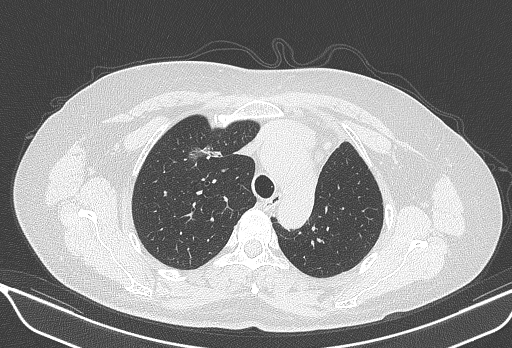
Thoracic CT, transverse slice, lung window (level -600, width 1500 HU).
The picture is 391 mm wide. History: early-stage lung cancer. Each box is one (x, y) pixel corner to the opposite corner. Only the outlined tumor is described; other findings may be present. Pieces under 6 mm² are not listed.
Nodule within the upper right lung, with aerated lung around it, toward the front, about 21 by 17 mm in this plane. Location on the image: (188, 146) to (212, 165). This is the known early-stage lung cancer.